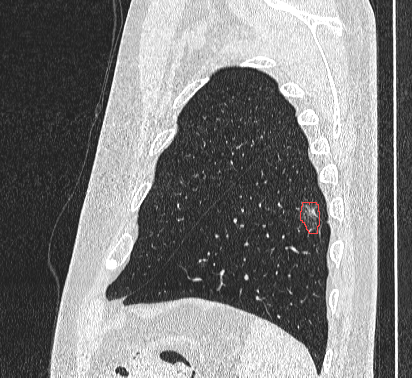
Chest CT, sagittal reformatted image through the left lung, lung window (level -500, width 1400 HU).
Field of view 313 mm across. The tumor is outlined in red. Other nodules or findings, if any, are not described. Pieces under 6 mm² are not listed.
- Findings: Nodule in the left lung, surrounded by aerated lung, posteriorly, about 25 x 16 mm in this plane.
- Impression: Concerning for primary lung cancer.